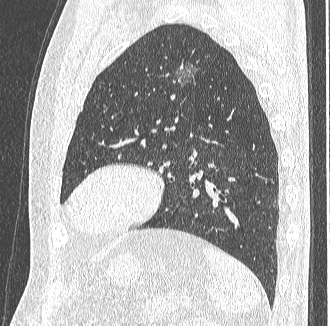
Thoracic CT, sagittal reformatted image through the left lung, lung window settings.
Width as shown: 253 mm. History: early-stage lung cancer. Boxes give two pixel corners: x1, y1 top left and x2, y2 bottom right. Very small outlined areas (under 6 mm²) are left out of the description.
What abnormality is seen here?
There is a nodule in the upper left lung, surrounded by aerated lung, measuring about 2.2 x 1.6 cm on this plane. In keeping with the known early-stage lung cancer.
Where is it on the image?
Its bounding box is x1=176 y1=61 x2=197 y2=85.